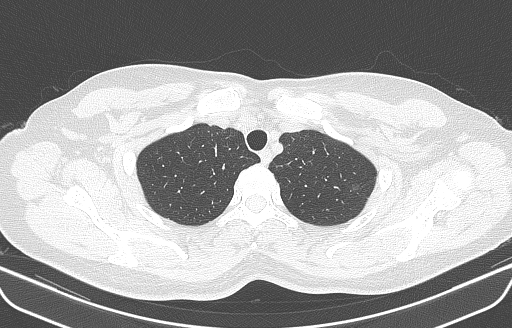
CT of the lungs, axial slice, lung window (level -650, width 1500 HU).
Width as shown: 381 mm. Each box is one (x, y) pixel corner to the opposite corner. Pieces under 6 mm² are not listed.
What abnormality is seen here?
This slice shows a nodule in the upper left lung, surrounded by aerated lung, about 9 x 8 mm. This slice lies near the upper end of the tumor.
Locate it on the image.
It lies within (351, 184) to (360, 194).